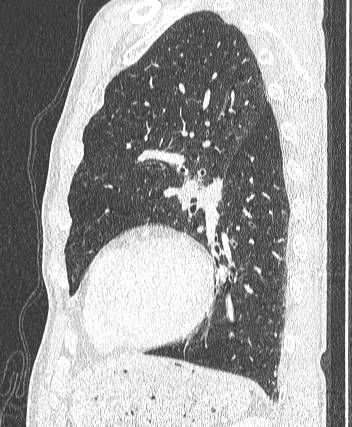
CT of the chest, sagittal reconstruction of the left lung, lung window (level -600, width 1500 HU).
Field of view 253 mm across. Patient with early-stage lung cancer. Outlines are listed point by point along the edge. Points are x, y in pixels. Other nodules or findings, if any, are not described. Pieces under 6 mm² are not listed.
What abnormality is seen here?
The outlined tumor is cut in two separate parts on this plane. The tumor lies in the mid left lung. Part 1 measures about 2.8 x 2.0 cm. Part 2 measures about 6 by 4 mm. This is the known early-stage lung cancer.
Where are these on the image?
Part 1. Outline: 189,181 197,182 199,189 202,189 206,185 214,186 216,197 214,198 213,204 210,206 204,206 203,208 200,206 196,209 192,205 192,199 188,202 181,202 178,191 181,185 184,185. Part 2. Outline: 174,191 176,191 175,194 170,194 170,192.